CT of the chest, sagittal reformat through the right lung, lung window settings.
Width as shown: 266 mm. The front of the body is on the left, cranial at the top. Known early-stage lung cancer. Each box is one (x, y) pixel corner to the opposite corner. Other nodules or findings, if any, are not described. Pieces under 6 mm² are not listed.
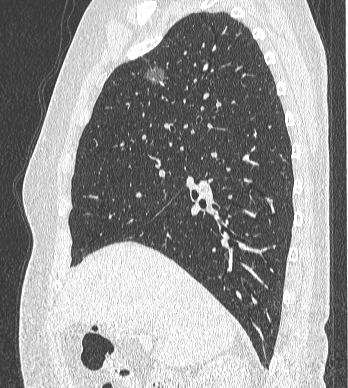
FINDINGS: This plane shows a nodule within the upper right lung, with aerated lung around it, anteriorly, about 19 x 16 mm. It lies within (145, 64) to (164, 87).
Impression: This is the known early-stage lung cancer.